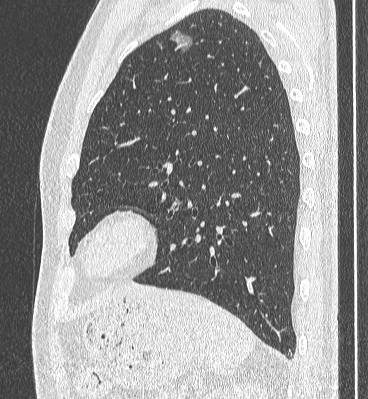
CT of the chest, sagittal reformatted image of the left lung, lung window (level -600, width 1600 HU).
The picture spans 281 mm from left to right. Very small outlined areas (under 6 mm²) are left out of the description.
- Findings: This plane shows a nodule within the upper left lung, with aerated lung around it, about 20 by 16 mm.
- Impression: Concerning for primary lung cancer.